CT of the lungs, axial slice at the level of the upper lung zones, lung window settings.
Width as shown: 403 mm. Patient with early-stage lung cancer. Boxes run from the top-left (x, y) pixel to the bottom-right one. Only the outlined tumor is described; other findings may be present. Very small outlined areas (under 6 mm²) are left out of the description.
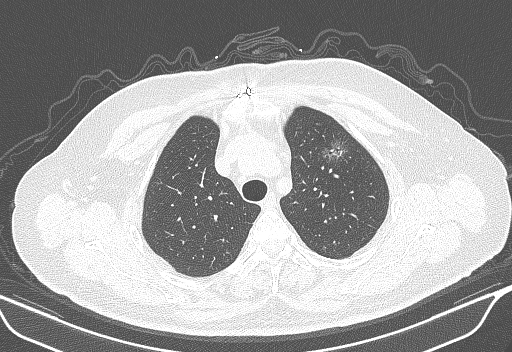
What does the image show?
A nodule is seen in the upper left lung, surrounded by aerated lung, anteriorly; it measures about 22 x 16 mm here. This is the known early-stage lung cancer.
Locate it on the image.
Location on the image: (321, 142) to (347, 162).